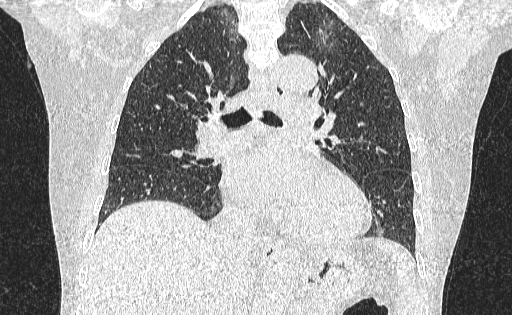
Chest CT, coronal reconstruction, lung window.
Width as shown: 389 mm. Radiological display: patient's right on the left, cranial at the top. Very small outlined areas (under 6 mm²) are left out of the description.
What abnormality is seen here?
Nodule within the upper left lung, with aerated lung around it, about 3.0 x 2.1 cm in this plane. Suspicious for primary lung cancer.